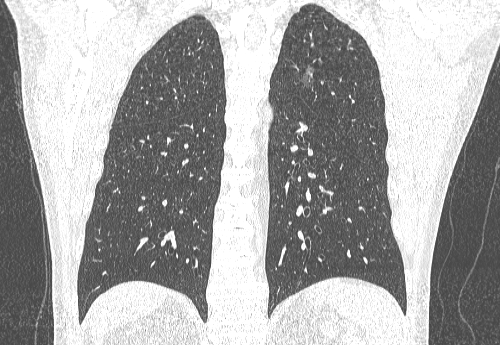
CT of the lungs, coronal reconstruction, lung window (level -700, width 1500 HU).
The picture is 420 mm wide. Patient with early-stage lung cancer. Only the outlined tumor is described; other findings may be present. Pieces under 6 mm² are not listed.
Nodule within the upper left lung, with aerated lung around it, about 2.2 x 1.5 cm in this plane. In keeping with the known early-stage lung cancer.